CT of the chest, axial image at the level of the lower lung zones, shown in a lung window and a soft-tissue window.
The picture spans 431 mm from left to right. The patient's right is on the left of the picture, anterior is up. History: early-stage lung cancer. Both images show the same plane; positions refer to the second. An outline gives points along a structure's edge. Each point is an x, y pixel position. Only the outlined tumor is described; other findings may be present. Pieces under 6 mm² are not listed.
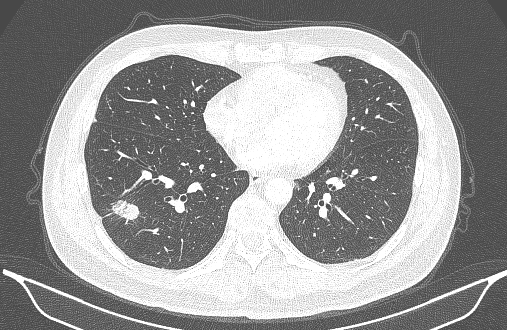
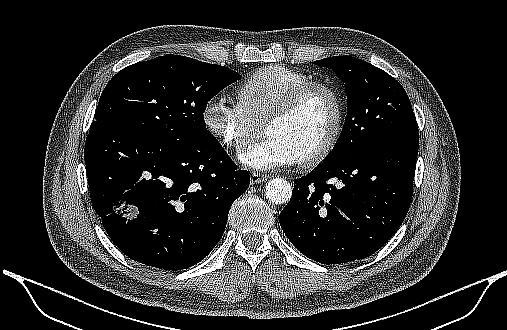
A solid nodule is seen in the lower right lung, surrounded by aerated lung, toward the back; it measures about 2.6 x 1.7 cm here. Its edge follows 117,199 119,200 122,199 128,204 130,203 137,206 139,210 138,219 128,220 121,216 120,214 116,213 112,209 112,206 115,204 114,202. This is the known early-stage lung cancer.